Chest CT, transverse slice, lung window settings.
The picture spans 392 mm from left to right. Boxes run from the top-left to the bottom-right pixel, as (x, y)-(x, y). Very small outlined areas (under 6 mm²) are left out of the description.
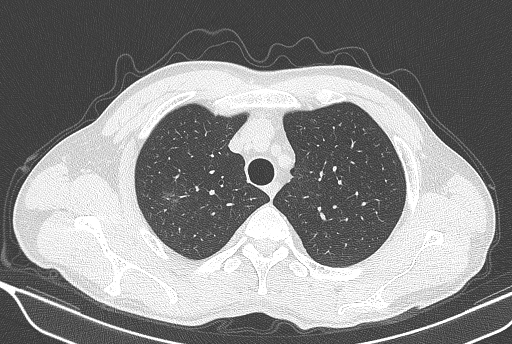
FINDINGS: This slice shows a nodule within the upper right lung, with aerated lung around it, about 12 x 10 mm. The tumor is larger on the slices above. It lies within (163, 193)-(176, 206).